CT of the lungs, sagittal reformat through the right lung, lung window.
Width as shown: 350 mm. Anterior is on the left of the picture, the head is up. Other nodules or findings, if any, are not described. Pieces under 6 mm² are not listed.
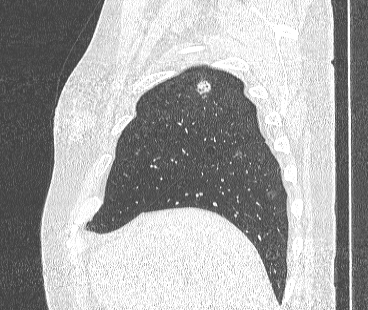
{"findings": "This plane shows a solid nodule within the right lung, with aerated lung around it, about 17 by 16 mm.", "impression": "Concerning for primary lung cancer."}